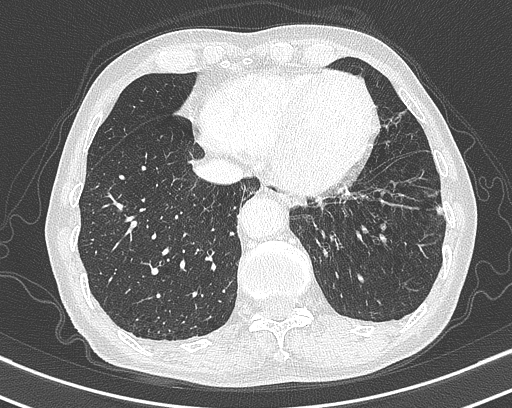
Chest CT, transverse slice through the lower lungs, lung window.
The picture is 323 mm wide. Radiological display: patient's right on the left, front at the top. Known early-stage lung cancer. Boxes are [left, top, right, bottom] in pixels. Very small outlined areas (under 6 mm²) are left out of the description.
- Findings: A nodule is seen within the lower left lung; it measures about 7 by 6 mm here. The tumor is larger on the slices above.
- Position: Its bounding box is [435, 206, 442, 215].